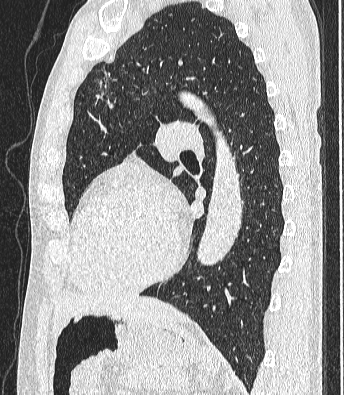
CT of the lungs, sagittal reconstruction of the left lung, lung window.
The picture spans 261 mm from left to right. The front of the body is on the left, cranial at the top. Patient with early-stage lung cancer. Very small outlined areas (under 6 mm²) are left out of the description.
FINDINGS: There is a nodule within the upper left lung, with aerated lung around it, anteriorly, measuring about 3.4 x 2.0 cm on this plane.
Summary: This is the known early-stage lung cancer.